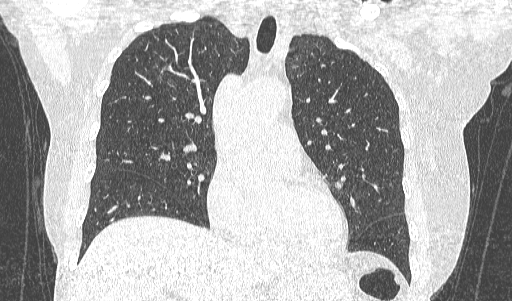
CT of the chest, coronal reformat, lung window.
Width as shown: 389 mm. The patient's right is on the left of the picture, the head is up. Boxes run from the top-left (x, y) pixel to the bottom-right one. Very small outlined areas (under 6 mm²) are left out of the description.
Nodule in the upper right lung, surrounded by aerated lung, about 11 x 6 mm in this plane. This plane passes near the tumor's edge. Location on the image: (163, 66) to (175, 74).